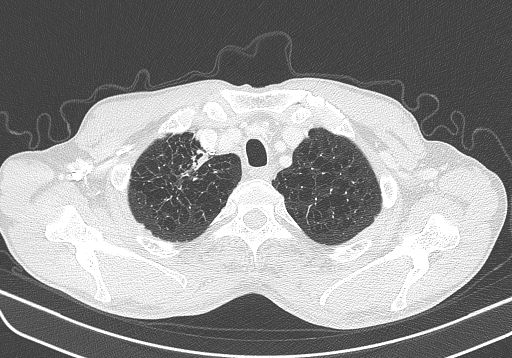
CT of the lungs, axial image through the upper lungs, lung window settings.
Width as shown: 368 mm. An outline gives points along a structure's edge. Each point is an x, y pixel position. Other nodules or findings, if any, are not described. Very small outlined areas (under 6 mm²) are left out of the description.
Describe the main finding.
There is a nodule within the upper right lung, anteriorly, measuring about 13 x 10 mm on this slice. The tumor is larger on the slices below.
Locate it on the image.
Its outline runs through 198,151 205,152 204,156 206,158 206,161 205,162 201,161 200,165 196,166 193,161 193,158.